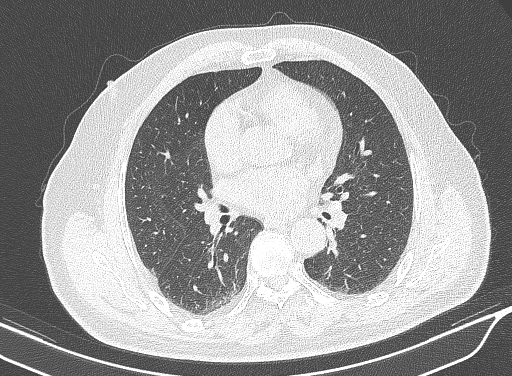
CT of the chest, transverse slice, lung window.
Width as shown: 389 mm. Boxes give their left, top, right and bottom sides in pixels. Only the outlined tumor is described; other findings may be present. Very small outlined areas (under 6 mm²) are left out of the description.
There is a nodule within the left lung, toward the back, measuring about 9 by 6 mm on this slice. The tumor is larger on the slices below. It lies within left=328, top=243, right=337, bottom=252.